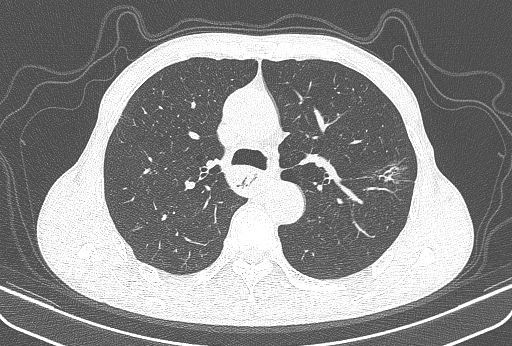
CT of the chest, axial image, lung window settings.
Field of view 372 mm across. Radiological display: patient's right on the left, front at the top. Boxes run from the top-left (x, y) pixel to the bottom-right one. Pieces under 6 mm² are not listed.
On this image: Nodule in the left lung, surrounded by aerated lung, about 28 x 21 mm in this plane. It lies within (365, 163) to (401, 188).
IMPRESSION: Suspicious for primary lung cancer.